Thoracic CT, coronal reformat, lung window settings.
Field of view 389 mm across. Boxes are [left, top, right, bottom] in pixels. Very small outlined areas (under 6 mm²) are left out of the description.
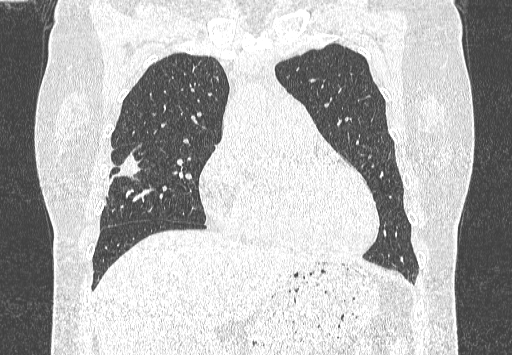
FINDINGS: There is a solid nodule within the mid right lung, with aerated lung around it, measuring about 1.9 x 1.7 cm on this plane. Position: [119, 157, 140, 179].
Summary: Concerning for primary lung cancer.